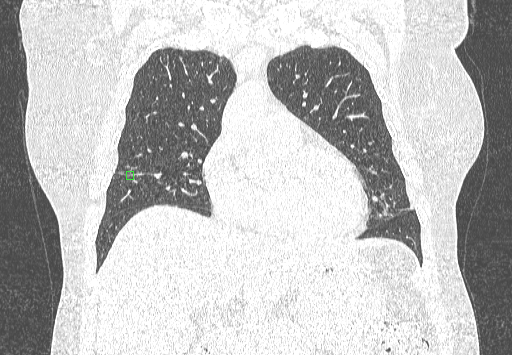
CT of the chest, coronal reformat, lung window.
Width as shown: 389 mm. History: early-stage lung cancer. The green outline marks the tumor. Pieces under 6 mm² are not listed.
{"findings": "This plane shows a nodule in the mid right lung, surrounded by aerated lung, about 7 by 7 mm. This plane passes near the tumor's edge."}